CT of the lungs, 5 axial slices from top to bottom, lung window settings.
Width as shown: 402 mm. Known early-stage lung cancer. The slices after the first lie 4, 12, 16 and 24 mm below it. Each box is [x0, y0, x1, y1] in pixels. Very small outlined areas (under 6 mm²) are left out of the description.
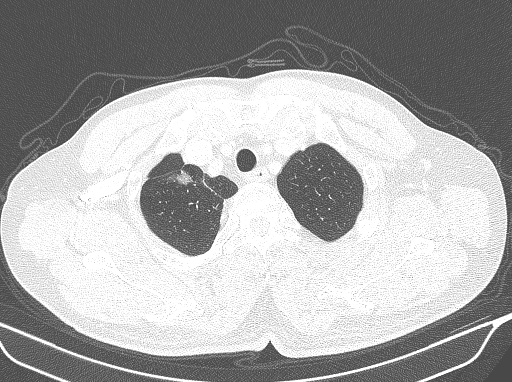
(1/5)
This slice shows a lesion within the upper right lung, with aerated lung around it, about 18 by 11 mm. This slice lies near the upper end of the tumor. Location on the image: [169, 172, 191, 185].
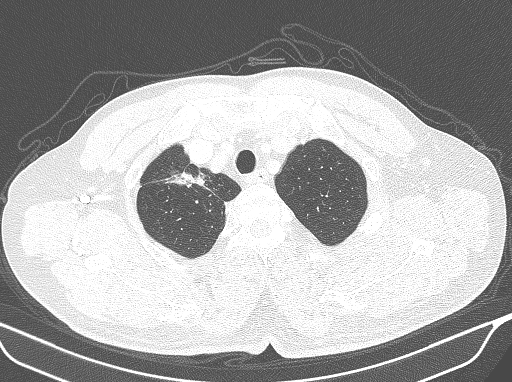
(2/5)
The solid mass measures about 30 x 12 mm here. Location on the image: [165, 171, 202, 187].
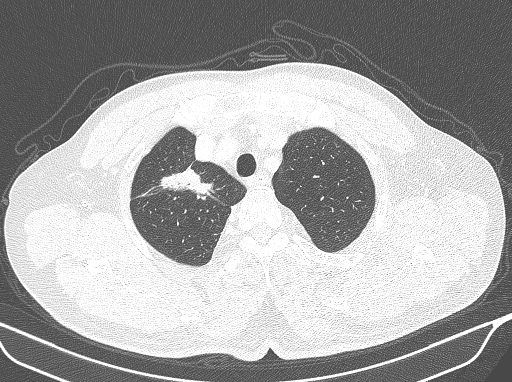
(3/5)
At this level it is about 41 x 20 mm. Position: [161, 170, 212, 195].
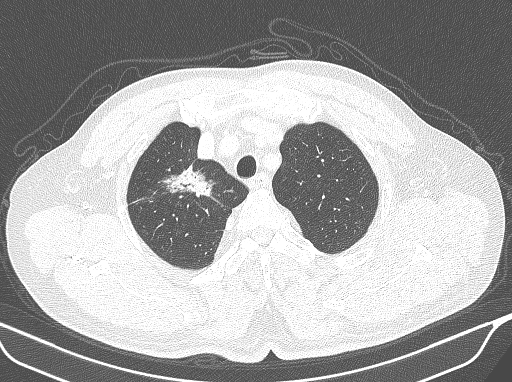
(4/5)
It measures about 38 x 22 mm on this slice. Its bounding box is [164, 168, 211, 197].
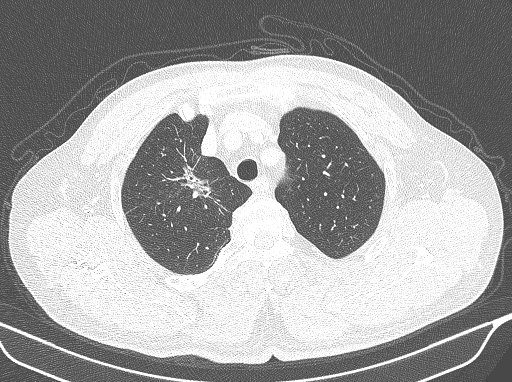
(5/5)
At this level it is about 29 x 18 mm. Position: [181, 167, 210, 198].
IMPRESSION: Solid mass measuring 38 by 22 mm on its widest slice and 30 mm from top to bottom, volume about 11 mL. In keeping with the known early-stage lung cancer.